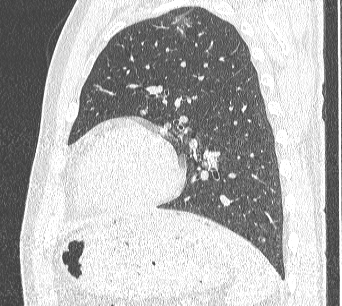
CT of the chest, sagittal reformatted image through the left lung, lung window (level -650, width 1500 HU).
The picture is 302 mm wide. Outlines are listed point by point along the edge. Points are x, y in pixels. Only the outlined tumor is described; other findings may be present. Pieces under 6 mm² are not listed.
FINDINGS: This plane shows a nodule within the upper left lung, with aerated lung around it, about 24 x 20 mm. Its outline runs through 177,17 186,19 192,17 196,18 196,21 192,24 192,30 187,32 188,36 185,40 182,40 180,38 178,28 173,26 174,19.
Impression: Concerning for primary lung cancer.